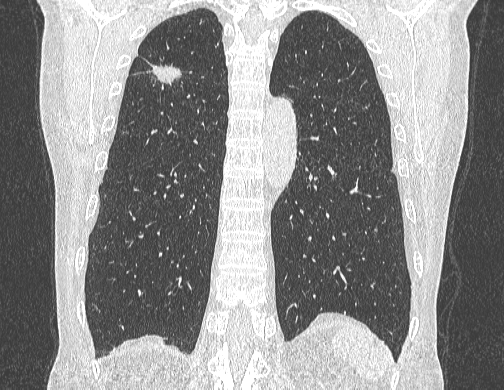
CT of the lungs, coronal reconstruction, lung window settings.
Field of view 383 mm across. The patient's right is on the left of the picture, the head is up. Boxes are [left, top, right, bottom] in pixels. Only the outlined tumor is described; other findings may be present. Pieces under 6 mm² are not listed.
FINDINGS: This plane shows a solid nodule in the upper right lung, surrounded by aerated lung, about 26 by 20 mm. It lies within [151, 62, 182, 85].
IMPRESSION: Primary lung cancer should be considered.